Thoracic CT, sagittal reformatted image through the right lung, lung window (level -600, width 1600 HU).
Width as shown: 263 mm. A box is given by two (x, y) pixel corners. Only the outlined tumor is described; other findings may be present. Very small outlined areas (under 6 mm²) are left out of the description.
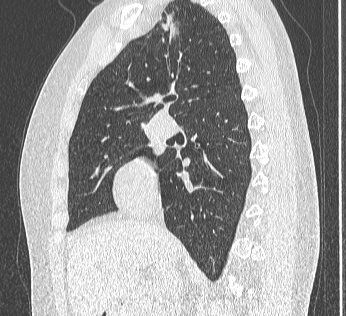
There is a nodule within the upper right lung, with aerated lung around it, measuring about 2.2 x 1.5 cm on this plane. Its bounding box is (162, 14)-(178, 40). Suspicious for primary lung cancer.